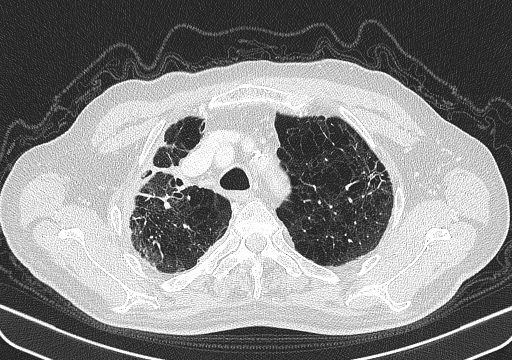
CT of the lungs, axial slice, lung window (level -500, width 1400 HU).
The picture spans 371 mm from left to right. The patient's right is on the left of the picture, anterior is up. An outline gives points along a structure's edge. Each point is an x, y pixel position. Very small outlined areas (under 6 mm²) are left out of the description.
FINDINGS: Nodule within the upper left lung, with aerated lung around it, about 11 x 8 mm in this plane. This slice lies near the lower end of the tumor. Its edge follows (369, 172) (374, 173) (376, 175) (373, 179) (372, 182) (373, 184) (371, 186) (367, 184) (368, 182) (367, 175).